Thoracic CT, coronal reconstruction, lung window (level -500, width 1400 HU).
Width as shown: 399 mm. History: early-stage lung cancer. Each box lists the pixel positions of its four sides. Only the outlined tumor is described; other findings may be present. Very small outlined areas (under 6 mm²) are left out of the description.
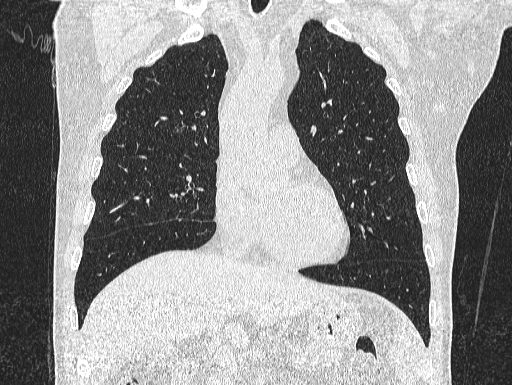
There is a nodule within the right lung, with aerated lung around it, measuring about 10 x 8 mm on this plane. It lies within left=176, top=122, right=187, bottom=131. This is the known early-stage lung cancer.